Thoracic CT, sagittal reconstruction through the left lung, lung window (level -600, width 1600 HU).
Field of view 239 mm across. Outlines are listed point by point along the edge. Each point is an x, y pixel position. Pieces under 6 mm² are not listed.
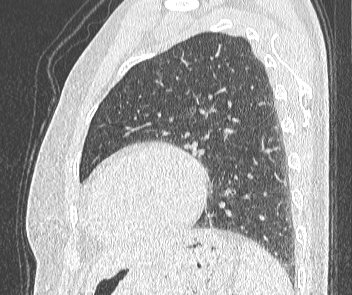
Nodule within the mid left lung, with aerated lung around it, toward the back, about 7 by 7 mm in this plane. Its edge follows 224,127 231,128 232,132 228,135 225,135. Concerning for primary lung cancer.